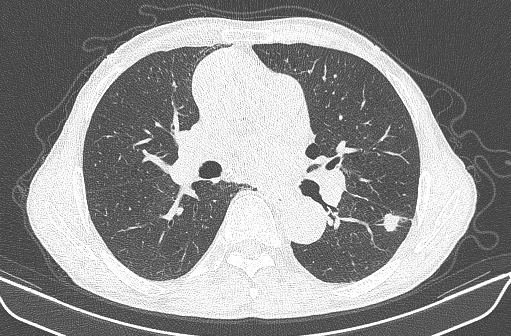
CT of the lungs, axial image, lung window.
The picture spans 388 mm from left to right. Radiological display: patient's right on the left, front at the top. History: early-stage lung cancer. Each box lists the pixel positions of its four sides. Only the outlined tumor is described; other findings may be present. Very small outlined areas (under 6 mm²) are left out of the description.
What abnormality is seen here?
There is a solid nodule within the mid left lung, with aerated lung around it, posteriorly, measuring about 16 by 14 mm on this slice. This is the known early-stage lung cancer.
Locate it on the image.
Its bounding box is left=383, top=213, right=400, bottom=232.